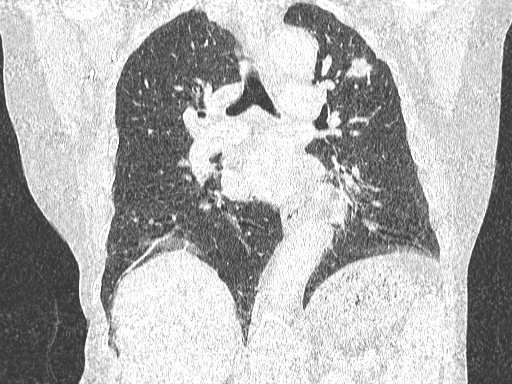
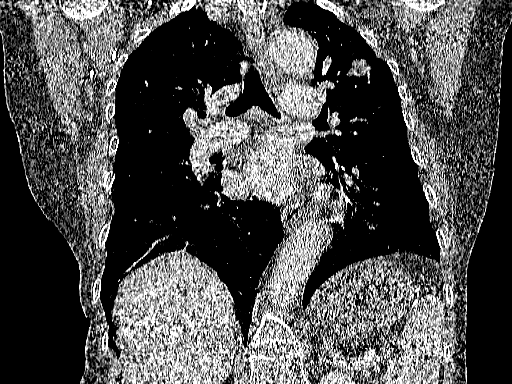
Chest CT, coronal reformat, shown in a lung window and a soft-tissue window.
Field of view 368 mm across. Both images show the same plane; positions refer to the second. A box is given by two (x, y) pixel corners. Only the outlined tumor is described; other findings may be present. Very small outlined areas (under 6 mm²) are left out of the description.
On this image: This plane shows a solid nodule within the upper left lung, with aerated lung around it, about 20 by 19 mm. It has a median CT number of about 20 HU. Location on the image: (346, 57)-(372, 80).
Summary: Primary lung cancer should be considered.